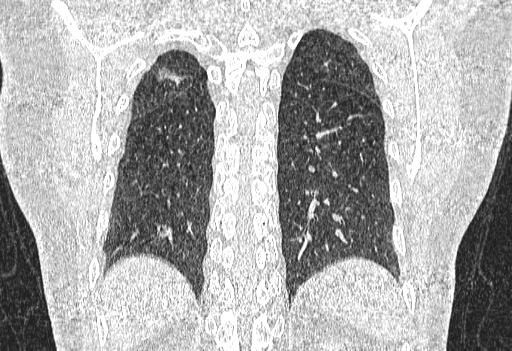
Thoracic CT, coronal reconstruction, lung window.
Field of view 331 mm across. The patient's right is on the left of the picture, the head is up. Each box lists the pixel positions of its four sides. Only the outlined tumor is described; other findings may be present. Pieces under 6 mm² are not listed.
This plane shows a nodule in the upper right lung, surrounded by aerated lung, about 19 x 14 mm. Location on the image: left=157, top=65, right=184, bottom=86. Concerning for primary lung cancer.